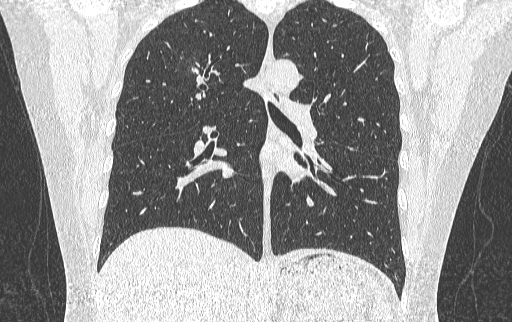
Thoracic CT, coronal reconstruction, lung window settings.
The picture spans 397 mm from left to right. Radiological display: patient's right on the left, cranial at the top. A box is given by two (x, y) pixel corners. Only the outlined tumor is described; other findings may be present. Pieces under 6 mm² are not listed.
Description: This plane shows a nodule in the upper right lung, surrounded by aerated lung, about 10 x 4 mm. Only the margin of the tumor lies in this plane. Its bounding box is (194, 67)-(199, 79).